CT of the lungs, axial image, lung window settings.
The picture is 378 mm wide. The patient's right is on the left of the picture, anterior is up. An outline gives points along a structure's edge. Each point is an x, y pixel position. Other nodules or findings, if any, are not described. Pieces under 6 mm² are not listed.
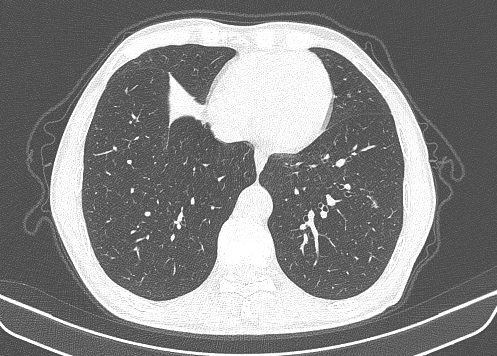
{"findings": "A nodule is seen in the lower left lung, surrounded by aerated lung; it measures about 12 by 8 mm here.", "position": "(367, 196) (372, 196) (374, 200) (376, 201) (376, 207) (374, 207) (373, 210) (371, 210) (371, 206) (368, 205) (368, 203) (370, 203) (372, 199) (371, 198) (369, 201) (367, 201).", "impression": "Primary lung cancer should be considered."}